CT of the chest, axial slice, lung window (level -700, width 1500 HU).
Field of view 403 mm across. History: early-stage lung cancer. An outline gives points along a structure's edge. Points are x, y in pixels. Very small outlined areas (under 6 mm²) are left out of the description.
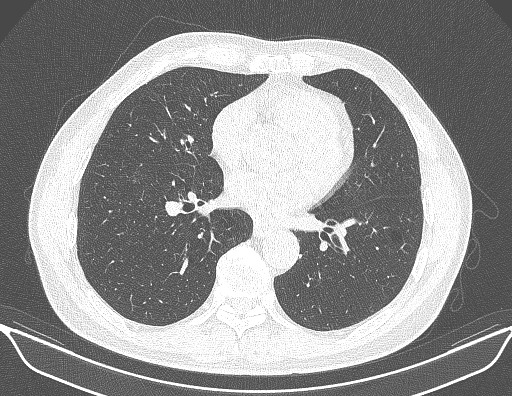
On this image: Two separate areas of tumor are outlined on this slice. The tumor lies within the right lung, with aerated lung around it. Part 1 measures about 1.3 x 1.0 cm. Part 2 measures about 5 x 3 mm. This slice lies near the upper end of the tumor. Part 1. Its outline runs through (137, 170) (139, 170) (140, 174) (139, 184) (130, 183) (128, 181) (128, 179) (133, 176). Part 2. Its outline runs through (136, 188) (138, 188) (140, 192) (137, 189) (135, 189).